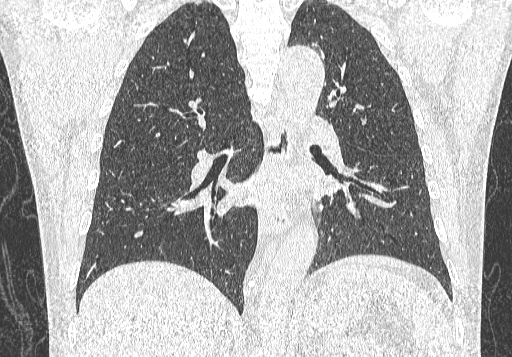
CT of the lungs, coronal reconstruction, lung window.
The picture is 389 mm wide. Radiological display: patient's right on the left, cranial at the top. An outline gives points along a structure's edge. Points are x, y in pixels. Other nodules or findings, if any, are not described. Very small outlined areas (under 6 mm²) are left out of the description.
On this image: This plane shows a nodule in the right lung, surrounded by aerated lung, about 1.1 x 1.0 cm. Its edge follows (157, 199) (164, 200) (162, 210) (159, 210) (157, 203) (155, 206) (153, 206) (152, 204) (152, 201) (153, 200) (156, 201).
IMPRESSION: Suspicious for primary lung cancer.